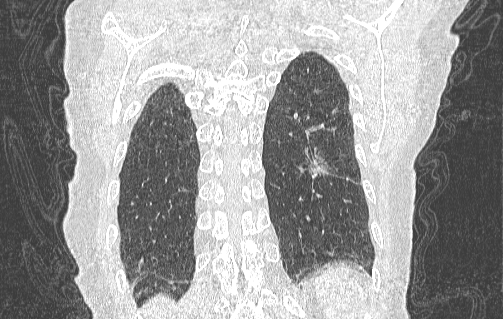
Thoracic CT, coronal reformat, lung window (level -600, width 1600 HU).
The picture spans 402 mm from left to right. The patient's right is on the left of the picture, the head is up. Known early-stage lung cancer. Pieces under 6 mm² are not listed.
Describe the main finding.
Nodule within the left lung, with aerated lung around it, about 20 x 15 mm in this plane. In keeping with the known early-stage lung cancer.